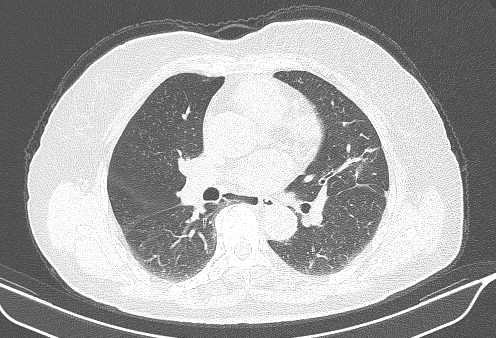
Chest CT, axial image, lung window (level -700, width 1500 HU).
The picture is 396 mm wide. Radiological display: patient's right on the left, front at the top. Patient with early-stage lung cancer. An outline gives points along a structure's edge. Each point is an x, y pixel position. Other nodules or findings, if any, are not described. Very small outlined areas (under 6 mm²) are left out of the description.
Findings: This slice shows a lesion within the left lung, with aerated lung around it, about 17 x 13 mm. The tumor is larger on the slices above. Its edge follows 354,155 366,155 368,157 368,159 364,162 365,166 363,168 357,163 356,164 349,163 349,159.